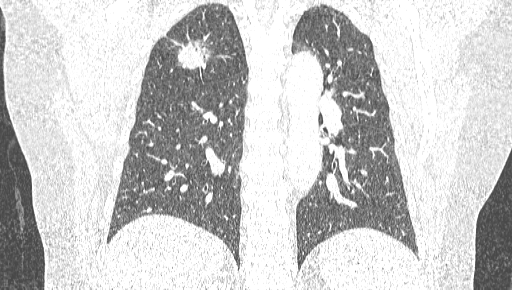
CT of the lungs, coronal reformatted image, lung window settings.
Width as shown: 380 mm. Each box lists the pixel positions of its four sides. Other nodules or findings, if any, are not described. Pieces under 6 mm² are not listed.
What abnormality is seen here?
There is a solid nodule within the upper right lung, with aerated lung around it, measuring about 2.6 x 2.4 cm on this plane. Concerning for primary lung cancer.
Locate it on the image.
It lies within left=177, top=40, right=210, bottom=70.